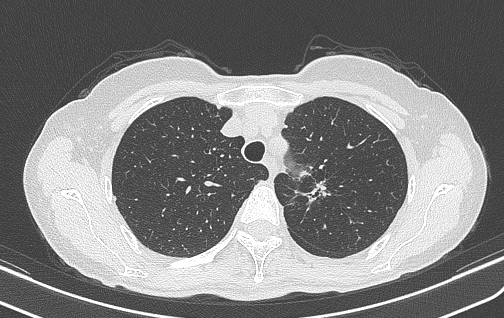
CT of the lungs, transverse slice, lung window (level -600, width 1600 HU).
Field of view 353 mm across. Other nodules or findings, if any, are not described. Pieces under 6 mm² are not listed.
Findings: Lesion in the upper left lung, surrounded by aerated lung, about 28 by 18 mm in this plane.
Conclusion: Concerning for primary lung cancer.